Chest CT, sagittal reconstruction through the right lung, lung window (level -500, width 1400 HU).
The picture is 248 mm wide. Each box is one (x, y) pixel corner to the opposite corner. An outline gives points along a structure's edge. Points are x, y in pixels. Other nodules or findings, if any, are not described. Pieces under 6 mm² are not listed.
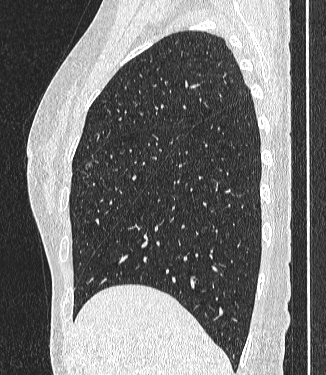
On this image: Two separate areas of tumor are outlined on this plane. The tumor lies in the mid right lung, surrounded by aerated lung, toward the front. Part 1 measures about 6 by 6 mm. Part 2 measures about 5 by 3 mm. This plane passes near the tumor's edge. Part 1. Outline: 88,161 92,162 92,166 90,167 86,166 86,162. Part 2. Position: (96, 159) to (99, 165).